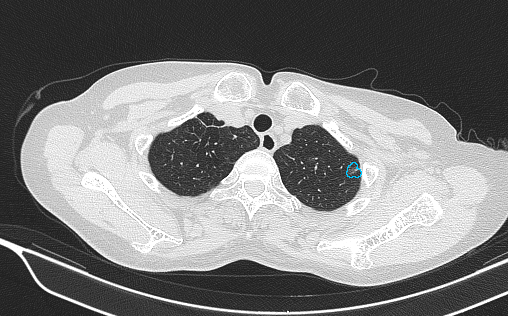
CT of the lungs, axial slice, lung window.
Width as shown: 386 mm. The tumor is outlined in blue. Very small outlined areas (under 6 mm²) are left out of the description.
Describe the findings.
This slice shows a nodule within the upper left lung, about 11 x 11 mm. The tumor is larger on the slices below.